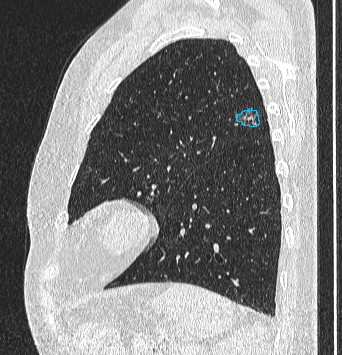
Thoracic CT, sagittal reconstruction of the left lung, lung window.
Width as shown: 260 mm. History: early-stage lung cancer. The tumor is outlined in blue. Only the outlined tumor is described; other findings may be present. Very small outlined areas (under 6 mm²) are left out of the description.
{"findings": "There is a nodule within the left lung, with aerated lung around it, posteriorly, measuring about 1.8 x 1.2 cm on this plane.", "impression": "In keeping with the known early-stage lung cancer."}